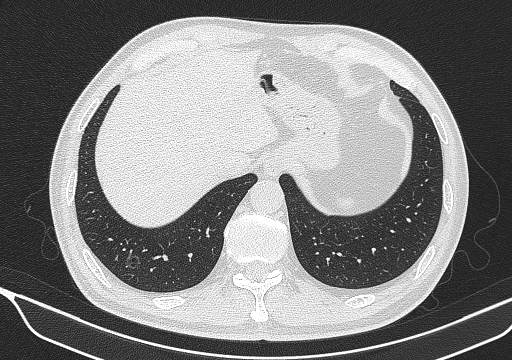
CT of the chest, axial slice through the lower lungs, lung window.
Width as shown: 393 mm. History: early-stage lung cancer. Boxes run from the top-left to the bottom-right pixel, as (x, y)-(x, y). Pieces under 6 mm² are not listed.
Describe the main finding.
This slice shows a ground-glass nodule within the lower right lung, with aerated lung around it, toward the back, about 13 x 12 mm. In keeping with the known early-stage lung cancer.
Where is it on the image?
It lies within (126, 255)-(140, 268).